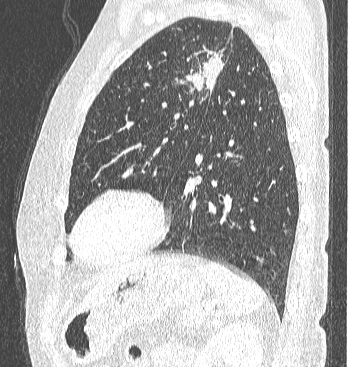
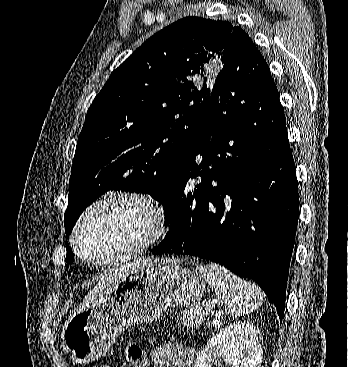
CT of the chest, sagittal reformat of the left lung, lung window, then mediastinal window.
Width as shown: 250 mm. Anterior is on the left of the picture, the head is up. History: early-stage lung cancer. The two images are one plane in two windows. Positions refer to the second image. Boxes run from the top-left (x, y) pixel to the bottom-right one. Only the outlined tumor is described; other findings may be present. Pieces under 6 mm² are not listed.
There is a solid mass within the upper left lung, with aerated lung around it, measuring about 33 by 21 mm on this plane. It lies within (186, 53) to (222, 92). In keeping with the known early-stage lung cancer.